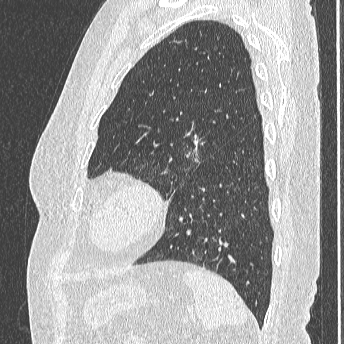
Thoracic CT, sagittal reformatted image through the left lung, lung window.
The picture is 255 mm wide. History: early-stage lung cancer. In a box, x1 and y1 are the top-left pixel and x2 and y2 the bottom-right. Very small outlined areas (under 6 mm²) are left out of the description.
On this image: Two separate areas of tumor are outlined on this plane. The tumor lies within the mid left lung, with aerated lung around it. Part 1 measures about 11 x 7 mm. Part 2 measures about 5 by 3 mm. This plane passes near the tumor's edge. Part 1. Position: x1=192 y1=149 x2=199 y2=162. Part 2. It lies within x1=187 y1=151 x2=190 y2=157.